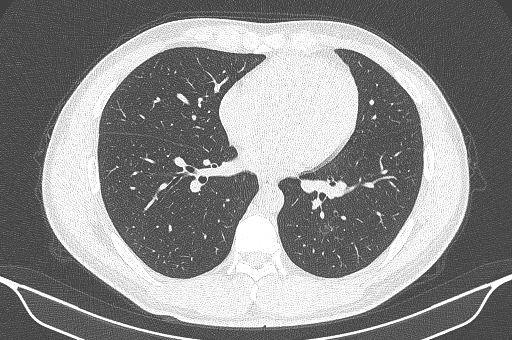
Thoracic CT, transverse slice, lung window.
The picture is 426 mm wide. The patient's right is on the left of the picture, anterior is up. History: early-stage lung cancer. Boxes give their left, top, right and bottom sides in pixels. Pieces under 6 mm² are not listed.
On this image: This slice shows a nodule within the left lung, with aerated lung around it, toward the back, about 12 by 8 mm. This slice lies near the lower end of the tumor. Location on the image: left=320, top=222, right=332, bottom=234.